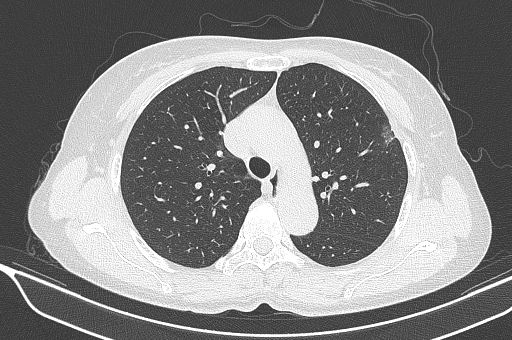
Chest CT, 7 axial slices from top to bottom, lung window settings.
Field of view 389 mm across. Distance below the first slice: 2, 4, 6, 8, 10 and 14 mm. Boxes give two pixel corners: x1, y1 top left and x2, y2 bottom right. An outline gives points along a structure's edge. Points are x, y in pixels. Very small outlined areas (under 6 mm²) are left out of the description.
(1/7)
Nodule in the upper left lung, about 1.7 x 1.1 cm in this plane. Position: x1=380 y1=125 x2=394 y2=146.
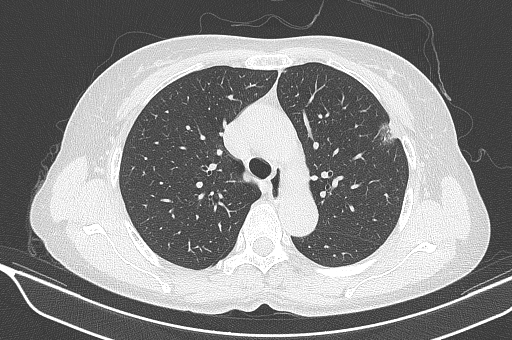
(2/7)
It measures about 2.0 x 1.7 cm on this slice. It lies within x1=377 y1=121 x2=396 y2=146.
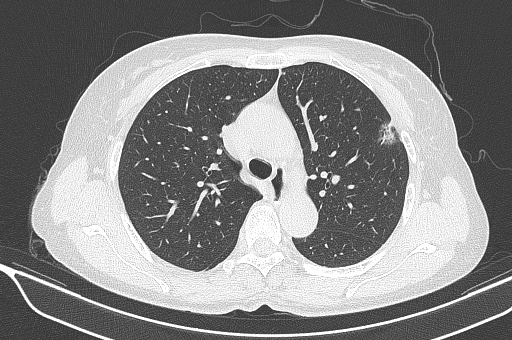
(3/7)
The nodule measures about 21 by 20 mm here. Position: x1=377 y1=122 x2=400 y2=145.
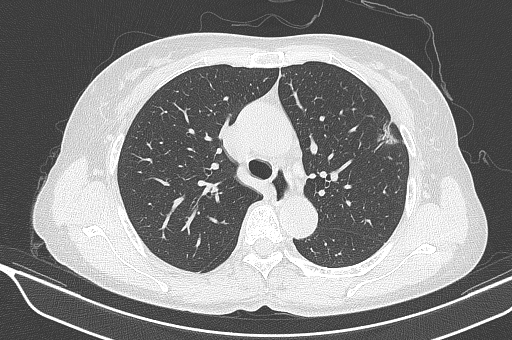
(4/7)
At this level it is about 25 x 18 mm. Its bounding box is x1=377 y1=117 x2=401 y2=147.
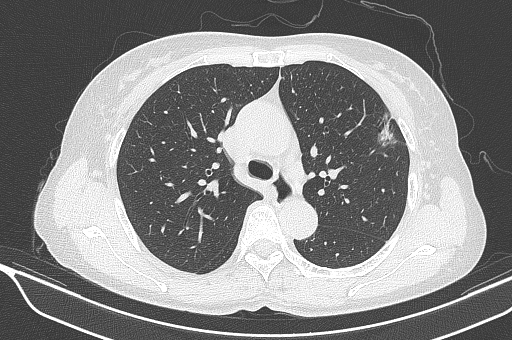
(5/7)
There is a nodule in the left lung, surrounded by aerated lung, measuring about 27 by 20 mm on this slice. Outline: 387,113 388,122 389,114 390,116 389,124 391,127 392,133 396,136 396,140 400,141 397,141 395,144 390,144 388,147 385,148 380,146 377,141 378,129 376,124 378,118 382,116 382,120 384,123 387,120.
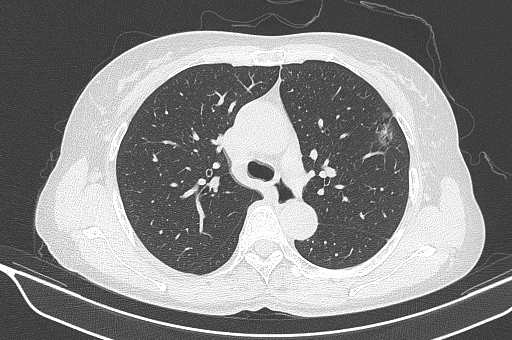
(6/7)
At this level it is about 22 x 16 mm. It lies within x1=376 y1=119 x2=398 y2=147.
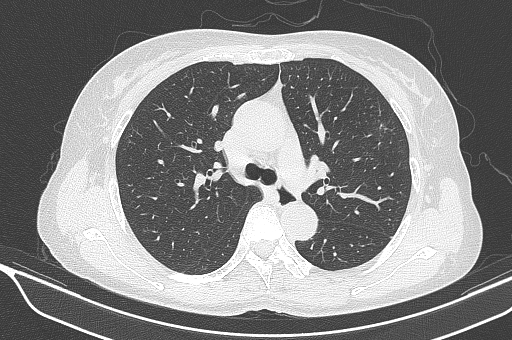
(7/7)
The nodule measures about 12 x 6 mm here. The tumor is larger on the slices above. Its bounding box is x1=377 y1=125 x2=392 y2=131.
Summary: Nodule measuring 27 by 20 mm on its widest slice and 18 mm from top to bottom, volume about 3.1 mL. Suspicious for primary lung cancer.